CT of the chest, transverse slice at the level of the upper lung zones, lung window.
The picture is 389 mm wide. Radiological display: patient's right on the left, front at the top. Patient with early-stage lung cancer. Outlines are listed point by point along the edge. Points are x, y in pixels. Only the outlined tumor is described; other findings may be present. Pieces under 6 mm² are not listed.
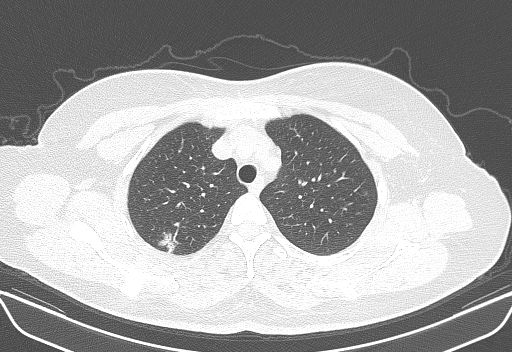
{"findings": "This slice shows a nodule within the upper right lung, posteriorly, about 1.8 x 1.6 cm.", "position": "Its outline runs through 169,230 177,236 178,242 174,251 172,252 169,251 163,245 162,246 159,245 158,243 159,240 162,238 161,234 163,232 166,233.", "impression": "In keeping with the known early-stage lung cancer."}